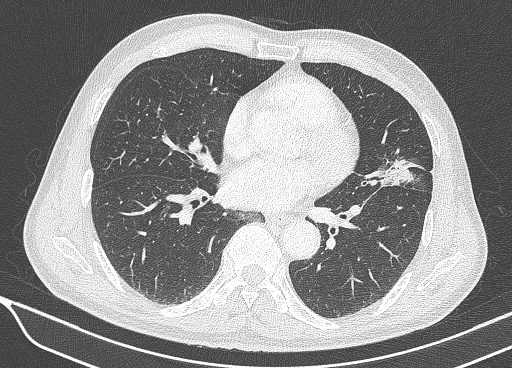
Chest CT, axial slice, lung window (level -600, width 1600 HU).
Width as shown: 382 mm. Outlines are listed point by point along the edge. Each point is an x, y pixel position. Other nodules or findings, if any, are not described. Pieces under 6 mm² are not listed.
Findings: This slice shows a mass within the left lung, with aerated lung around it, about 44 x 26 mm. Its outline runs through 405,154 409,154 415,163 413,169 415,179 412,185 408,183 404,187 401,184 392,184 388,188 382,185 376,188 362,185 362,178 368,172 380,168 388,158.
Conclusion: Concerning for primary lung cancer.